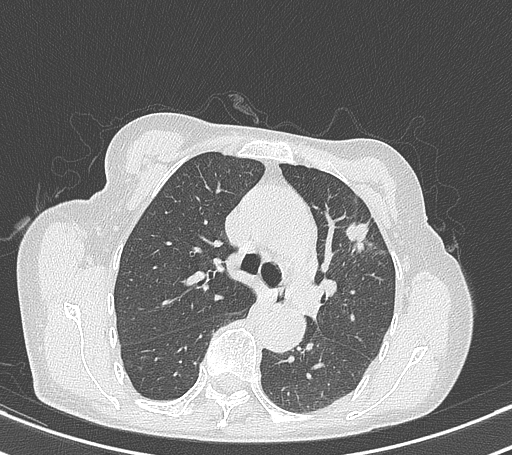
CT of the chest, axial slice, lung window.
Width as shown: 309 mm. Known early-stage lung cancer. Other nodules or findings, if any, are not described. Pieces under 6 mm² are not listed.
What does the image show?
Solid nodule in the left lung, surrounded by aerated lung, about 20 x 16 mm in this plane. This is the known early-stage lung cancer.